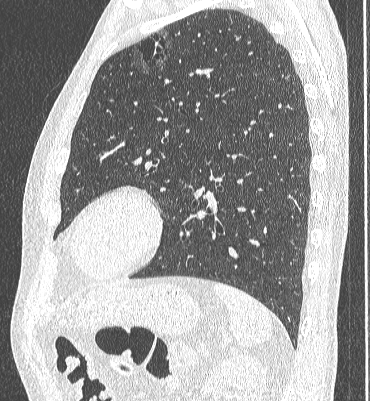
CT of the chest, sagittal reconstruction of the left lung, lung window.
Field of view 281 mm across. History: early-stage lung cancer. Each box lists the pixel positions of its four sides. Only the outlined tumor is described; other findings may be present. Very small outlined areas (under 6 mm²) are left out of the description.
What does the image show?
Mass in the upper left lung, toward the front, about 38 x 31 mm in this plane. This is the known early-stage lung cancer.
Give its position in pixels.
Position: left=130, top=29, right=172, bottom=71.